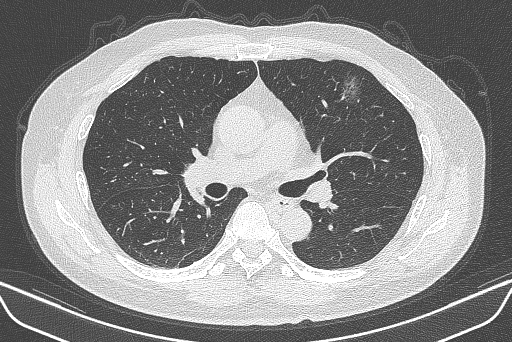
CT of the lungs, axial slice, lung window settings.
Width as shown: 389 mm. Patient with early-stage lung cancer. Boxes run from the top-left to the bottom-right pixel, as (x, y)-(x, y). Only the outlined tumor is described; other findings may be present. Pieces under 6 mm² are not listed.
Findings: There is a pure ground-glass nodule in the mid left lung, surrounded by aerated lung, toward the front, measuring about 2.4 x 1.7 cm on this slice. Position: (341, 75)-(362, 106).
IMPRESSION: In keeping with the known early-stage lung cancer.